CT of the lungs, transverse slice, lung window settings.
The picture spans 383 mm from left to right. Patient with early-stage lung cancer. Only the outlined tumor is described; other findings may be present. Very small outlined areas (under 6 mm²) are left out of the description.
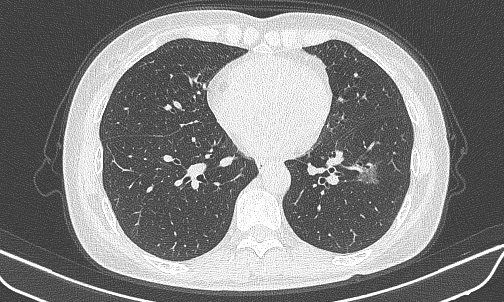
Description: This slice shows a nodule within the left lung, with aerated lung around it, about 2.5 x 1.8 cm.
Impression: In keeping with the known early-stage lung cancer.